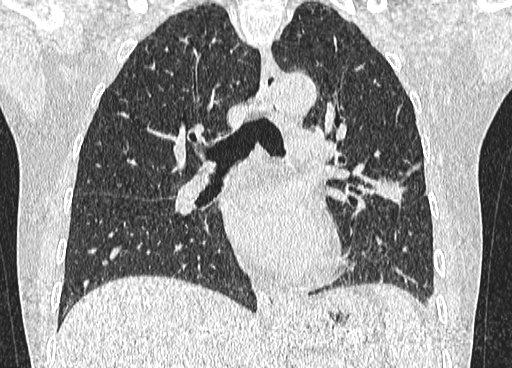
Chest CT, coronal reformat, lung window.
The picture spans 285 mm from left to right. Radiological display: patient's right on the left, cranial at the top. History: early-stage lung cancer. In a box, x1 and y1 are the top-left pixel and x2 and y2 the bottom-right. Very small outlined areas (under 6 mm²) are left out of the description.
There is a solid nodule within the left lung, with aerated lung around it, measuring about 24 x 16 mm on this plane. Position: x1=371 y1=176 x2=406 y2=209. This is the known early-stage lung cancer.